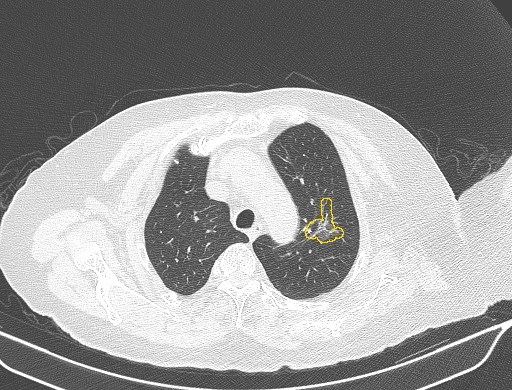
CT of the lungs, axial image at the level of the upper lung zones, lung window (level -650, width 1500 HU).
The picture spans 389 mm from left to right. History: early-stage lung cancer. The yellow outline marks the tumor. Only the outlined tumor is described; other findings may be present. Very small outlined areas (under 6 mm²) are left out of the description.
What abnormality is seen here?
There is a mass in the upper left lung, surrounded by aerated lung, measuring about 33 x 26 mm on this slice. This is the known early-stage lung cancer.